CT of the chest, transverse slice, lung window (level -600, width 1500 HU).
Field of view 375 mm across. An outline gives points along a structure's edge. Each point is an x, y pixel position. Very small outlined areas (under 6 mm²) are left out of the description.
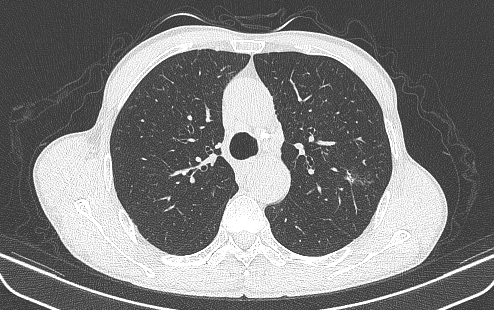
Description: A lesion is seen within the left lung, with aerated lung around it; it measures about 2.3 x 1.7 cm here. Its edge follows (364, 166) (372, 172) (372, 176) (370, 178) (372, 181) (370, 183) (368, 184) (365, 183) (362, 186) (360, 185) (357, 186) (354, 183) (346, 181) (343, 175) (348, 169) (350, 168) (361, 169).
IMPRESSION: Suspicious for primary lung cancer.